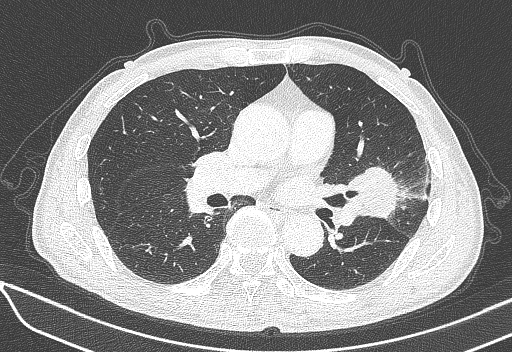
Chest CT, axial image at the level of the middle lung zones, lung window (level -600, width 1500 HU).
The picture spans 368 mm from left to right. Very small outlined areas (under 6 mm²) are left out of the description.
Solid mass in the mid left lung, about 40 by 37 mm in this plane. Primary lung cancer should be considered.